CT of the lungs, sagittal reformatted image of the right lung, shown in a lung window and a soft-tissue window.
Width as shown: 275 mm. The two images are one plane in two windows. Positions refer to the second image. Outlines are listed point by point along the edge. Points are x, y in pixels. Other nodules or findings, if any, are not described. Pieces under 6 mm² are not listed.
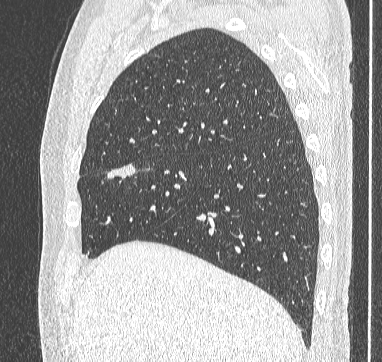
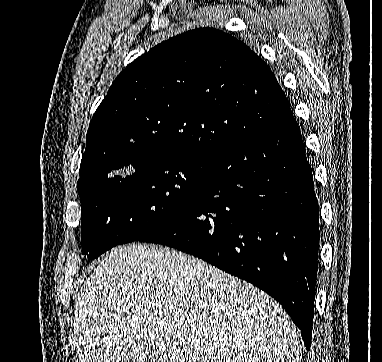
- Findings: A nodule is seen within the mid right lung, with aerated lung around it, toward the front; it measures about 22 by 12 mm here.
- Appearance: It has a median CT number of about 15 HU.
- Position: Its edge follows 123,164 126,164 127,166 133,164 134,166 133,176 129,176 127,178 124,178 122,176 111,178 107,177 107,174 110,173 113,168 120,168.
- Impression: Primary lung cancer should be considered.